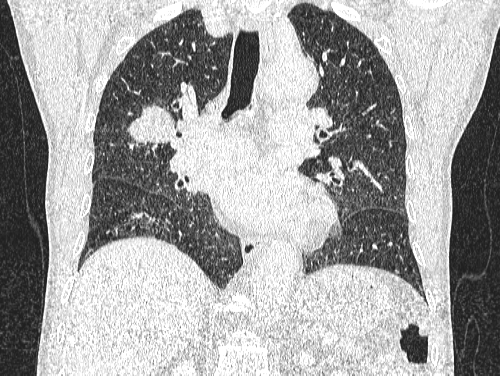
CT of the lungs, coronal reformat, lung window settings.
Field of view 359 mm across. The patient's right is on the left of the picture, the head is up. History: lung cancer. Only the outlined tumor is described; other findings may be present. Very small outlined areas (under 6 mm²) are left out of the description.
This plane shows a solid mass in the mid right lung, about 41 x 32 mm. This is the known lung cancer.